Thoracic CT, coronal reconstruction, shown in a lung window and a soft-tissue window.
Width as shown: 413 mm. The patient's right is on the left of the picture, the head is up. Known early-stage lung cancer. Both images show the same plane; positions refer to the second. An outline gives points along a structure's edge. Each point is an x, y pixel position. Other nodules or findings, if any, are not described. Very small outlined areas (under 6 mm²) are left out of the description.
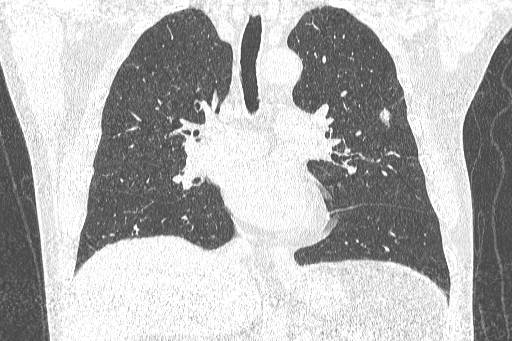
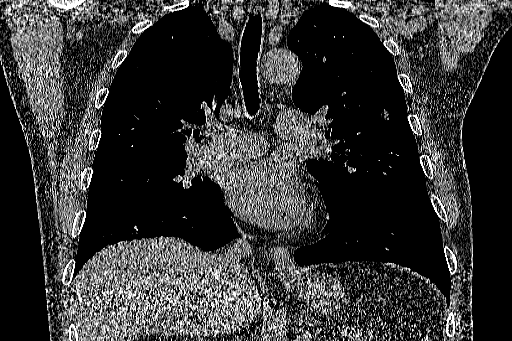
On this image: A solid nodule is seen within the mid left lung, with aerated lung around it; it measures about 15 by 10 mm here. Its outline runs through 386,108 389,109 390,117 387,124 384,125 379,118 379,112 380,110.
IMPRESSION: This is the known early-stage lung cancer.